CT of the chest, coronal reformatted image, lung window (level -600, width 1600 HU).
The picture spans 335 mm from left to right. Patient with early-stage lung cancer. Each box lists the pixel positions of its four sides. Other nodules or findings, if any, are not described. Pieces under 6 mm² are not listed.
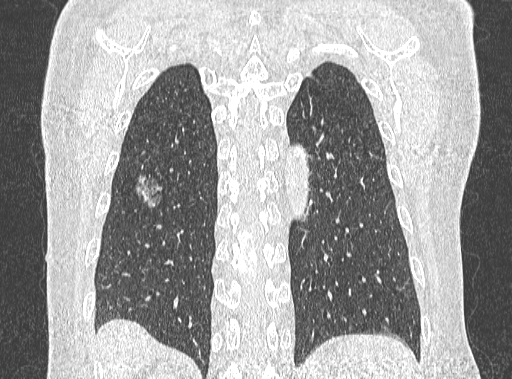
Description: Nodule in the mid right lung, surrounded by aerated lung, about 2.4 x 1.9 cm in this plane. Position: left=135, top=174, right=163, bottom=207.
Conclusion: In keeping with the known early-stage lung cancer.